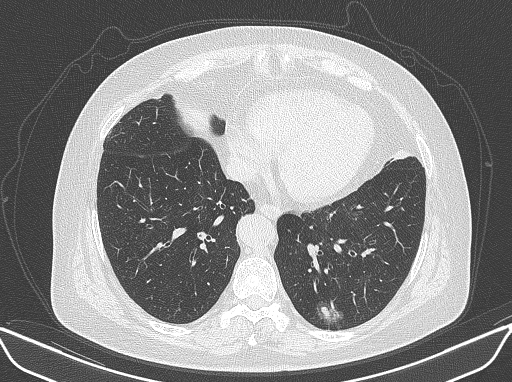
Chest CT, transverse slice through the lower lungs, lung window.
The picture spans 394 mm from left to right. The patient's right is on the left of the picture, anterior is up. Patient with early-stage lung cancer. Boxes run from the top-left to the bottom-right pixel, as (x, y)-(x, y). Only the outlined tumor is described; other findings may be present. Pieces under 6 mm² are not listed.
- Findings: There is a nodule within the lower left lung, with aerated lung around it, posteriorly, measuring about 23 x 18 mm on this slice.
- Position: It lies within (317, 302)-(342, 325).
- Impression: In keeping with the known early-stage lung cancer.